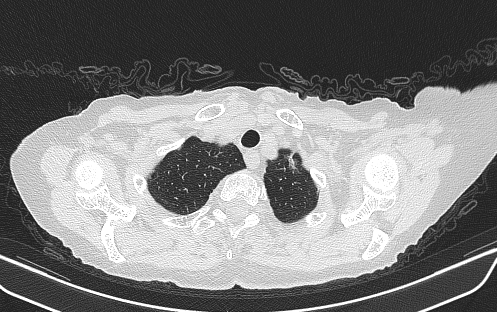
CT of the lungs, transverse slice at the level of the upper lung zones, lung window settings.
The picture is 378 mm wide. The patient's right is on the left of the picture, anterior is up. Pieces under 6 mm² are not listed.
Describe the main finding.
A nodule is seen within the upper left lung, with aerated lung around it; it measures about 17 by 9 mm here. Suspicious for primary lung cancer.